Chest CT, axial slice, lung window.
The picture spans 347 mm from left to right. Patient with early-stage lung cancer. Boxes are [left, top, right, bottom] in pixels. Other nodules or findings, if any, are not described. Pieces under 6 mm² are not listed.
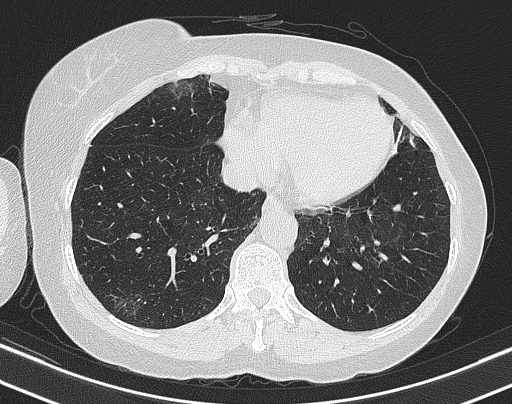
FINDINGS: A ground-glass nodule is seen in the lower right lung, surrounded by aerated lung, posteriorly; it measures about 18 by 16 mm here. Location on the image: [119, 294, 141, 318].
IMPRESSION: This is the known early-stage lung cancer.